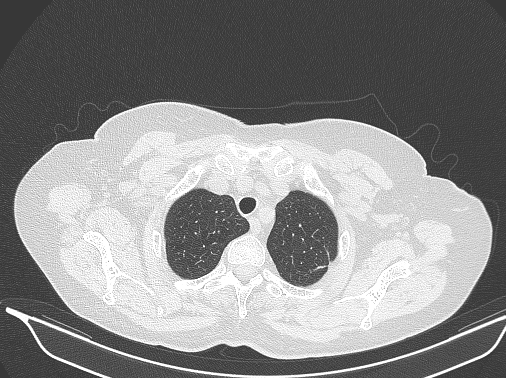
CT of the lungs, axial slice, lung window.
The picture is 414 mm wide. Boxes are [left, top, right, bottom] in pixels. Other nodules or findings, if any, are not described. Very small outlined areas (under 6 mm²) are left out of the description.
- Findings: This slice shows a nodule within the upper left lung, toward the back, about 12 x 6 mm. The tumor is larger on the slices below.
- Position: Its bounding box is [314, 263, 328, 270].